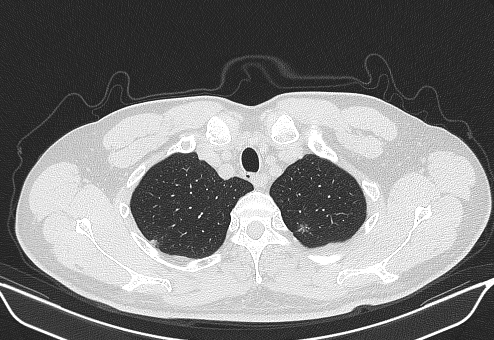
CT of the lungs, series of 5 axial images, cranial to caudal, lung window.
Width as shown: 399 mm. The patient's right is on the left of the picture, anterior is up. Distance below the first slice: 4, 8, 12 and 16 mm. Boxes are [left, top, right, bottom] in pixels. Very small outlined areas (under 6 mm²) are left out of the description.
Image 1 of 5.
There is a nodule within the upper left lung, with aerated lung around it, toward the back, measuring about 12 by 9 mm on this slice. This slice lies near the upper end of the tumor. Position: [298, 223, 311, 234].
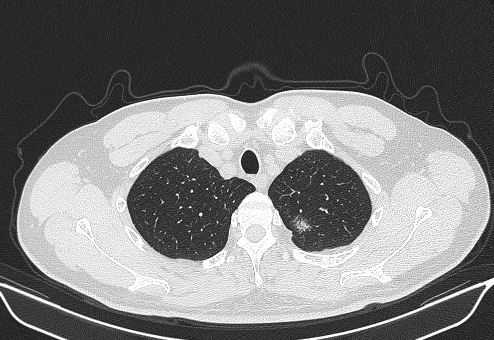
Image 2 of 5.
There is a nodule in the upper left lung, measuring about 20 x 15 mm on this slice. Its bounding box is [289, 218, 312, 235].
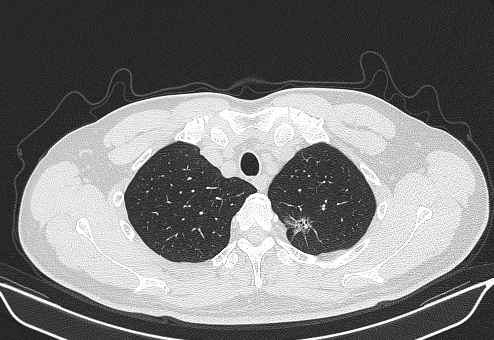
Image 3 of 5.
Nodule in the upper left lung, about 2.4 x 1.8 cm in this plane. Location on the image: [285, 215, 312, 235].
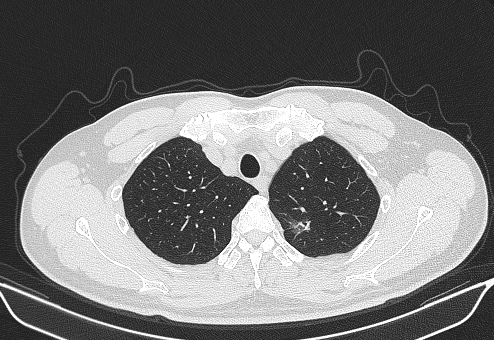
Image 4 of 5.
There is a nodule in the upper left lung, posteriorly, measuring about 18 x 14 mm on this slice. Position: [291, 219, 311, 235].
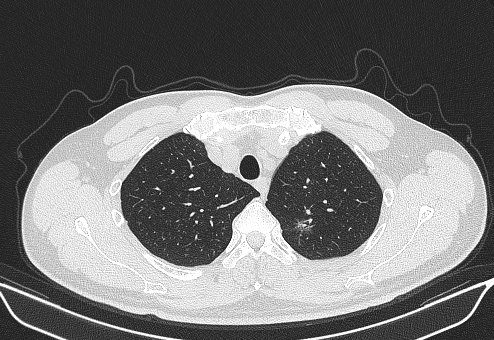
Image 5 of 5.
There is a nodule within the upper left lung, with aerated lung around it, measuring about 2.0 x 1.4 cm on this slice. Its bounding box is [292, 217, 314, 234].
Summary: The nodule measures 24 by 18 mm at its widest and spans 23 mm craniocaudally. Suspicious for primary lung cancer.